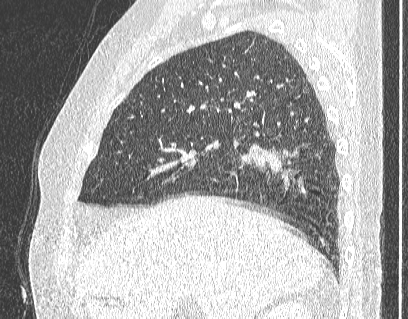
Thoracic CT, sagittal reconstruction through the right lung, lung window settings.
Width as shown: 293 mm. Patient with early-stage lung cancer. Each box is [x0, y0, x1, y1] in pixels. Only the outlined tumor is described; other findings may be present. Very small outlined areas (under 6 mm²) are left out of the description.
Description: This plane shows a lesion within the mid right lung, posteriorly, about 24 x 17 mm. Only the margin of the tumor lies in this plane. Its bounding box is [255, 147, 282, 173].